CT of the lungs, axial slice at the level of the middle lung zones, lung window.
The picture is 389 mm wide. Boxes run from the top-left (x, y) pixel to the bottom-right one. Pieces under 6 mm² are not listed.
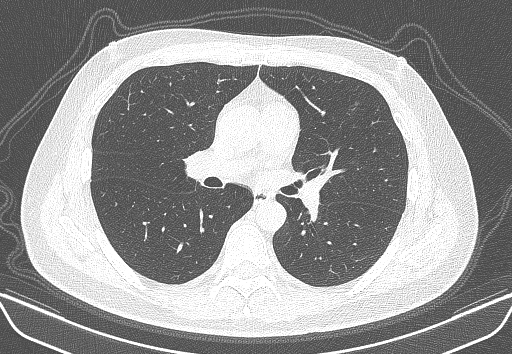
Nodule within the mid left lung, with aerated lung around it, toward the front, about 1.1 x 1.0 cm in this plane. Its bounding box is (349, 102) to (360, 115). Primary lung cancer should be considered.